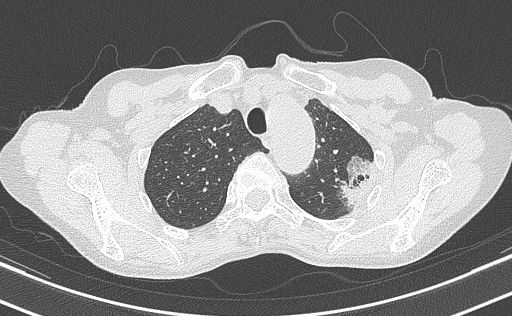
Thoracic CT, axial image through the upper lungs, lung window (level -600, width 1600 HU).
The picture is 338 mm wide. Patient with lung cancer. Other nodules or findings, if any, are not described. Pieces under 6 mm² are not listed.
- Findings: This slice shows a solid mass within the upper left lung, about 3.8 x 2.6 cm.
- Impression: This is the known lung cancer.